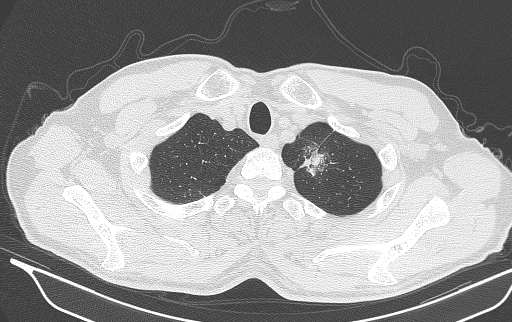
Chest CT, axial slice through the upper lungs, lung window.
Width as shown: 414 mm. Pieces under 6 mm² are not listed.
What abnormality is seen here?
Lesion in the upper left lung, surrounded by aerated lung, about 28 by 24 mm in this plane. Concerning for primary lung cancer.